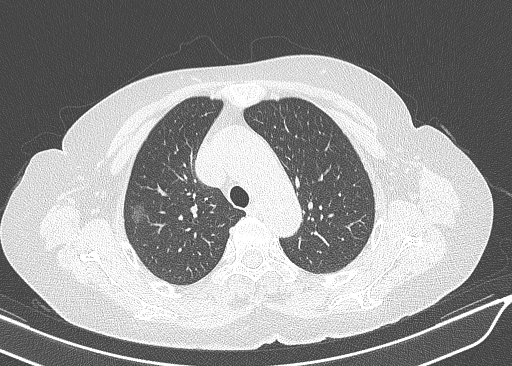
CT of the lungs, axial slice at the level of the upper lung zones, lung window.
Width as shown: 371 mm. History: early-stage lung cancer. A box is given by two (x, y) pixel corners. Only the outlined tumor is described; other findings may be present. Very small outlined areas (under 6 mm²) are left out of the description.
A pure ground-glass nodule is seen within the upper right lung, with aerated lung around it; it measures about 14 x 11 mm here. Location on the image: (133, 205)-(146, 223). This is the known early-stage lung cancer.